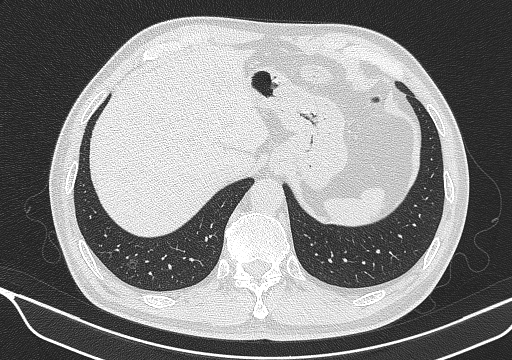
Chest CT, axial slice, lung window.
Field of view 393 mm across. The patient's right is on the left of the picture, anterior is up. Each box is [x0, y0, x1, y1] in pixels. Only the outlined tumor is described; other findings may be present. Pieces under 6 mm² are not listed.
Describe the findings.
This slice shows a pure ground-glass nodule in the lower right lung, surrounded by aerated lung, toward the back, about 13 by 10 mm. Concerning for primary lung cancer.
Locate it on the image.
Its bounding box is [126, 256, 138, 270].